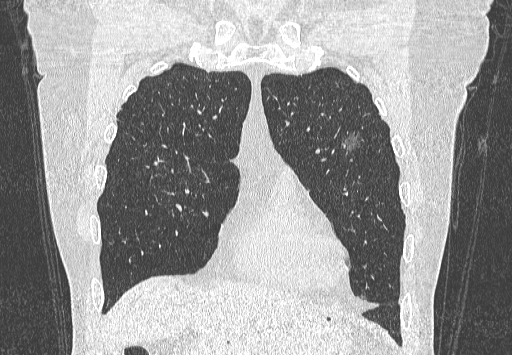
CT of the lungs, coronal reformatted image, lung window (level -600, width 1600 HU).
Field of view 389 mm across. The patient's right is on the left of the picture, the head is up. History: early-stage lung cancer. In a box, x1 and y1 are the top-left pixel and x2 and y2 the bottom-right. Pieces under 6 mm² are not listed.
Ground-glass nodule within the mid left lung, with aerated lung around it, about 2.2 x 1.5 cm in this plane. Its bounding box is x1=342 y1=130 x2=363 y2=154. In keeping with the known early-stage lung cancer.